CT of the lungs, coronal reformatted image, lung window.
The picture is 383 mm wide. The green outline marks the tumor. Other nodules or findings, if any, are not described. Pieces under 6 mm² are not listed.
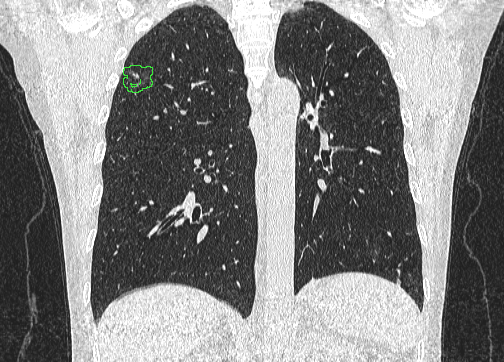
Findings: There is a nodule within the upper right lung, with aerated lung around it, measuring about 2.4 x 2.3 cm on this plane.
Summary: Concerning for primary lung cancer.